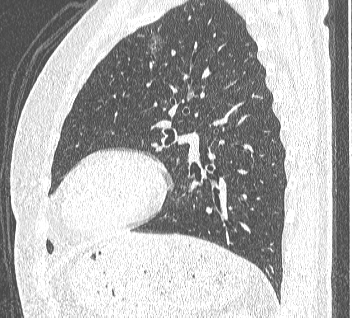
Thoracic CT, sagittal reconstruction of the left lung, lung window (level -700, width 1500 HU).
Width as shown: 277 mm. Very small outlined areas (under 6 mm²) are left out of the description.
FINDINGS: This plane shows a nodule within the upper left lung, with aerated lung around it, toward the front, about 19 by 12 mm.
Conclusion: Concerning for primary lung cancer.